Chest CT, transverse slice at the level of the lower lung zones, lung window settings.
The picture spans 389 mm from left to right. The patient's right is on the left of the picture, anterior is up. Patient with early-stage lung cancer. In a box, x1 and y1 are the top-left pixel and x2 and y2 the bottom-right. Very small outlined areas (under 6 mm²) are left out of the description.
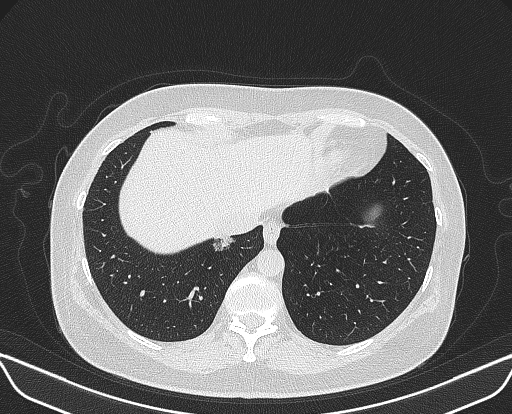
- Findings: A nodule is seen in the lower right lung; it measures about 19 by 13 mm here.
- Position: It lies within x1=212 y1=236 x2=236 y2=252.
- Impression: In keeping with the known early-stage lung cancer.